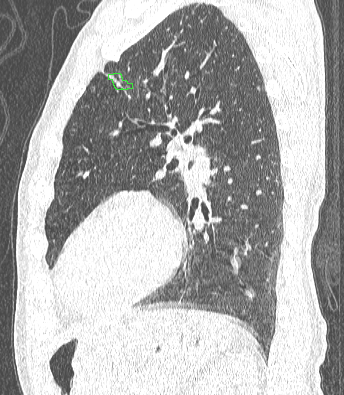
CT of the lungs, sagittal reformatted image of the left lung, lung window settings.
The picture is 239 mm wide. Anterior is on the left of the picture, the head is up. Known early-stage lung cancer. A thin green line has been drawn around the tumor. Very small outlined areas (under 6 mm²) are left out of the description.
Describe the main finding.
This plane shows a nodule within the upper left lung, with aerated lung around it, anteriorly, about 18 by 10 mm. This is the known early-stage lung cancer.